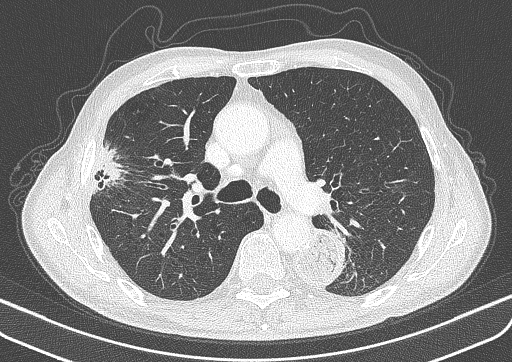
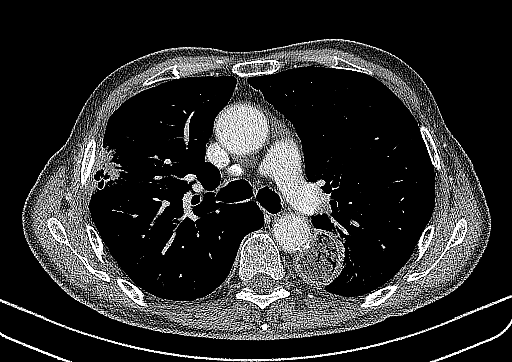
Chest CT, axial slice, shown in a lung window and a soft-tissue window.
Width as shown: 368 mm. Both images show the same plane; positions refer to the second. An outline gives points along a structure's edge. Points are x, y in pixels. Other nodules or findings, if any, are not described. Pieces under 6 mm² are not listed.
Mass in the mid right lung, about 35 by 24 mm in this plane. Its edge follows (108, 146) (115, 147) (118, 154) (122, 158) (123, 164) (123, 173) (121, 176) (122, 180) (104, 190) (95, 190) (94, 182) (95, 176) (97, 174) (97, 168) (101, 160) (100, 159) (101, 149). Concerning for primary lung cancer.